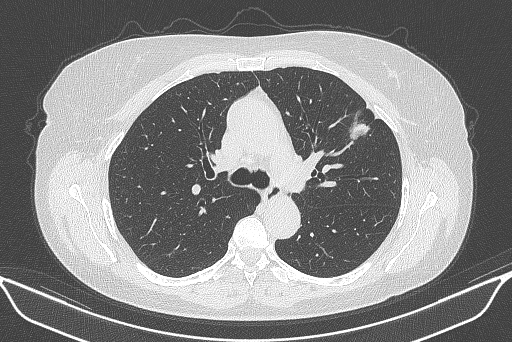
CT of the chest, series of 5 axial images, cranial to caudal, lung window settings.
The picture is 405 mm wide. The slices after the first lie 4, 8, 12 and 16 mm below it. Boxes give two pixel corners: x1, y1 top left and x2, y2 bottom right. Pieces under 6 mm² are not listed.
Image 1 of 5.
Lesion in the left lung, surrounded by aerated lung, toward the front, about 20 x 19 mm in this plane. This slice lies near the upper end of the tumor. Its bounding box is x1=349 y1=116 x2=371 y2=140.
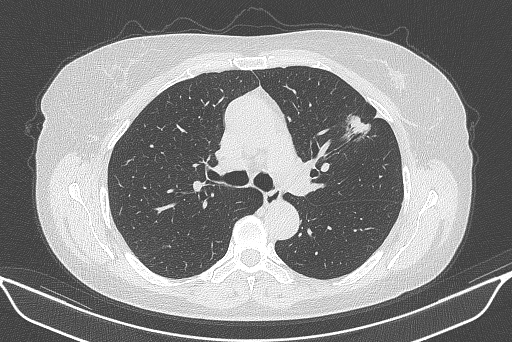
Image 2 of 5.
It measures about 2.6 x 2.4 cm on this slice. It lies within x1=343 y1=114 x2=372 y2=142.
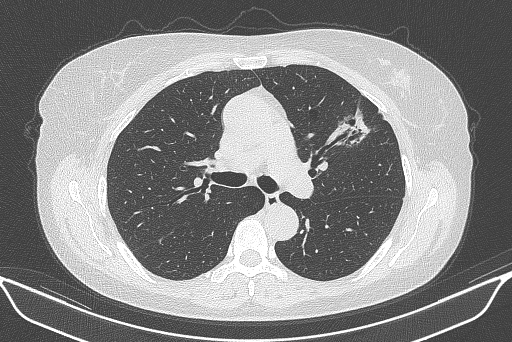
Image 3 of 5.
It measures about 3.2 x 2.5 cm on this slice. Its bounding box is x1=337 y1=114 x2=368 y2=146.
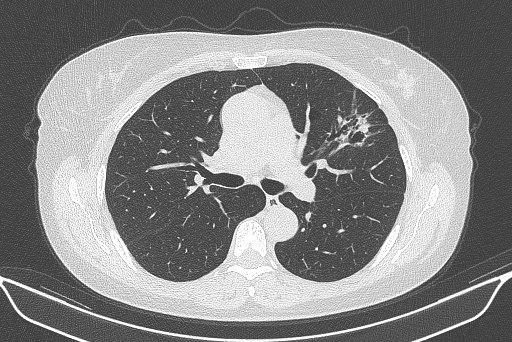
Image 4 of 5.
Mass within the mid left lung, with aerated lung around it, about 35 x 29 mm in this plane. Position: x1=333 y1=112 x2=370 y2=148.
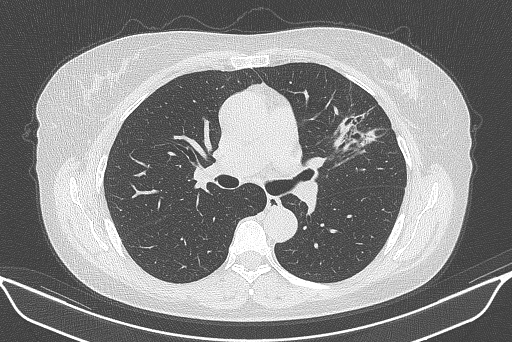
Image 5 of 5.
It measures about 3.2 x 3.0 cm on this slice. Position: x1=333 y1=114 x2=370 y2=146.
IMPRESSION: Mass measuring 3.5 x 2.9 cm on its widest slice and 28 mm from top to bottom, volume about 9.7 mL. Primary lung cancer should be considered.